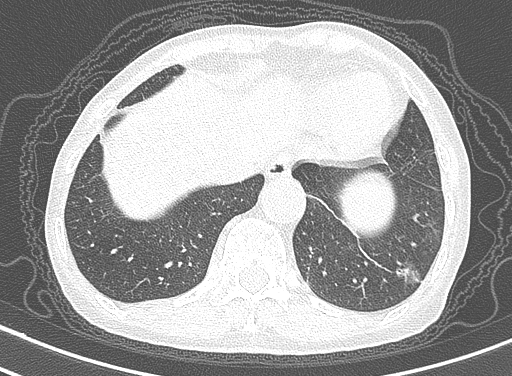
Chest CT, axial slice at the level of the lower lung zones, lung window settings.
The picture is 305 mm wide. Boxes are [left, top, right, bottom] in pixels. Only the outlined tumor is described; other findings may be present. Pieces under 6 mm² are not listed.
Description: Nodule within the lower left lung, with aerated lung around it, toward the back, about 1.3 x 1.1 cm in this plane. Its bounding box is [397, 264, 418, 282].
Summary: Concerning for primary lung cancer.